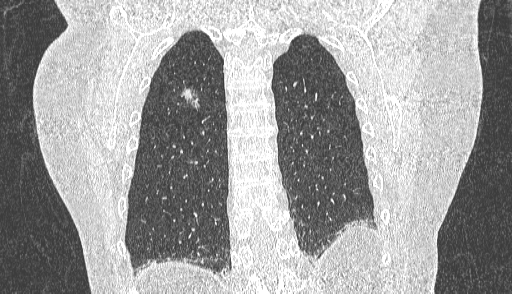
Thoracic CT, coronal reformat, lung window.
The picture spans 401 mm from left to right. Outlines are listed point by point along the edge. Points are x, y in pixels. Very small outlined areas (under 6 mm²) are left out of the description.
{"findings": "Nodule in the mid right lung, surrounded by aerated lung, about 18 x 13 mm in this plane.", "position": "Its edge follows (185, 87) (190, 87) (194, 92) (197, 92) (199, 101) (198, 105) (189, 105) (187, 101) (184, 99) (181, 99) (181, 92) (182, 89) (184, 89).", "impression": "Primary lung cancer should be considered."}